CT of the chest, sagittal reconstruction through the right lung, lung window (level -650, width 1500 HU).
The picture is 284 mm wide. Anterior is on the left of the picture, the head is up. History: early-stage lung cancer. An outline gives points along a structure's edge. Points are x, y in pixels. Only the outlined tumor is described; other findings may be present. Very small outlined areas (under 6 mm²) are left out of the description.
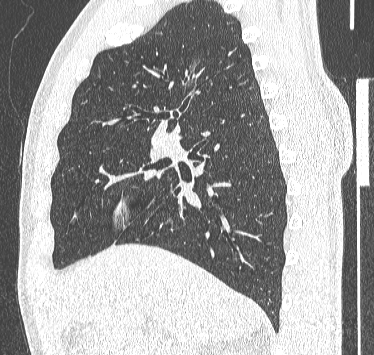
On this image: Nodule in the upper right lung, surrounded by aerated lung, about 26 by 14 mm in this plane. Its outline runs through (195, 57) (198, 58) (199, 63) (198, 69) (196, 71) (196, 74) (198, 76) (198, 82) (191, 83) (187, 89) (186, 86) (181, 83) (181, 78) (186, 78) (190, 74) (190, 63) (193, 62) (193, 59).
IMPRESSION: This is the known early-stage lung cancer.